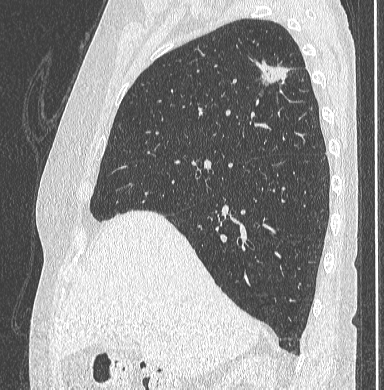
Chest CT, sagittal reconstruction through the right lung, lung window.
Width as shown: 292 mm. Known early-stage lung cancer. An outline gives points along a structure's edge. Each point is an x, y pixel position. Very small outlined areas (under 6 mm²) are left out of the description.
FINDINGS: There is a solid nodule within the upper right lung, with aerated lung around it, posteriorly, measuring about 25 x 20 mm on this plane. Outline: (265, 63) (268, 66) (272, 67) (275, 66) (276, 64) (279, 67) (281, 66) (284, 67) (286, 64) (287, 66) (290, 67) (290, 73) (287, 75) (286, 78) (280, 79) (278, 82) (278, 85) (264, 85) (263, 75) (261, 70) (263, 67) (263, 64).
Summary: In keeping with the known early-stage lung cancer.